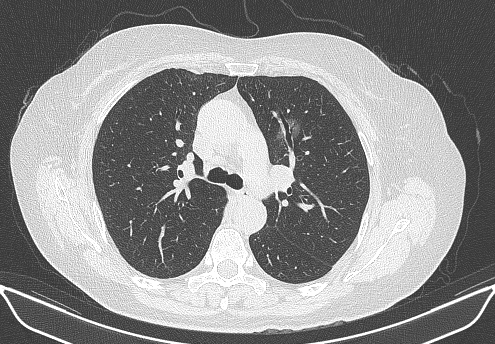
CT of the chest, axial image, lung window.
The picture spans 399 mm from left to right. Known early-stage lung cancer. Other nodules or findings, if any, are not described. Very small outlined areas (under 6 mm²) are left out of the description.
Findings: Pure ground-glass nodule in the left lung, surrounded by aerated lung, toward the front, about 25 x 19 mm in this plane.
IMPRESSION: This is the known early-stage lung cancer.